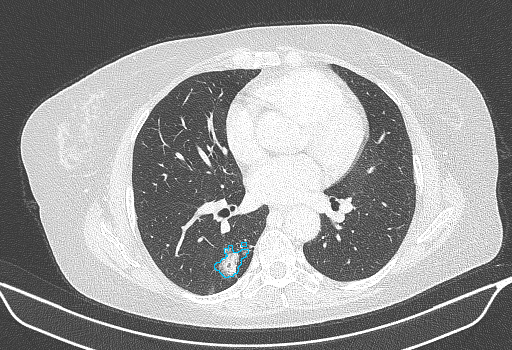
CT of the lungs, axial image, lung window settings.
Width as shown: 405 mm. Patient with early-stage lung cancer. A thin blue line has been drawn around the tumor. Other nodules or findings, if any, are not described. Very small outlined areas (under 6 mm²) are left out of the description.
- Findings: Two separate areas of tumor are outlined on this slice. The tumor lies in the mid right lung, toward the back. Part 1 measures about 30 by 22 mm. Part 2 measures about 4 x 3 mm.
- Impression: In keeping with the known early-stage lung cancer.